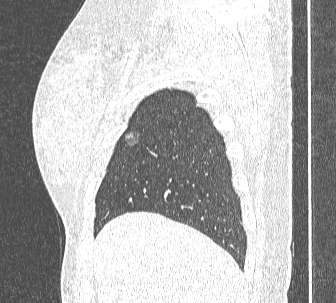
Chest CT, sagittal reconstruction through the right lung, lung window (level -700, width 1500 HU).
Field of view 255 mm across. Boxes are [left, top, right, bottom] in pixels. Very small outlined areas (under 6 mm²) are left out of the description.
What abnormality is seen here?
A nodule is seen in the mid right lung, surrounded by aerated lung, toward the front; it measures about 1.4 x 1.1 cm here. Suspicious for primary lung cancer.
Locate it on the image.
Position: [124, 129, 139, 145].